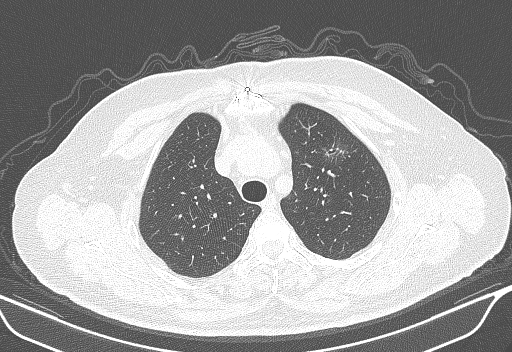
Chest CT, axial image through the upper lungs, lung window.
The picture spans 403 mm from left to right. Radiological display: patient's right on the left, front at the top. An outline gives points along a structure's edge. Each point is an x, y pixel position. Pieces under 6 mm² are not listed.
{"findings": "Nodule in the upper left lung, surrounded by aerated lung, toward the front, about 1.9 x 1.5 cm in this plane.", "position": "Its edge follows 340,144 345,149 346,154 343,155 341,159 336,160 327,159 323,153 323,150 328,146 332,145 338,146.", "impression": "Concerning for primary lung cancer."}